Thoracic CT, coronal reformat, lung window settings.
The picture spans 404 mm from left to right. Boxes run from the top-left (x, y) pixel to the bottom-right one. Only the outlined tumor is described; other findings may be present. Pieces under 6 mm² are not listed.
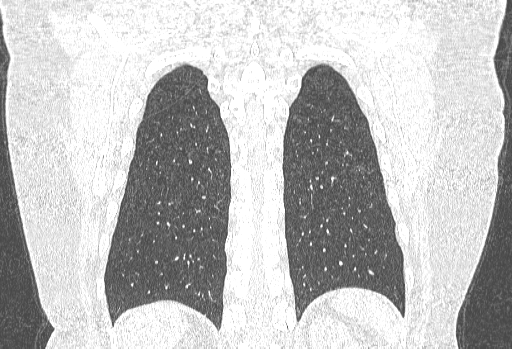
- Findings: Two separate areas of tumor are outlined on this plane. The tumor lies within the mid left lung, with aerated lung around it. Part 1 measures about 11 x 10 mm. Part 2 measures about 6 by 5 mm.
- Position: Part 1. It lies within (354, 163) to (365, 176). Part 2. It lies within (347, 160) to (351, 165).
- Impression: Suspicious for primary lung cancer.